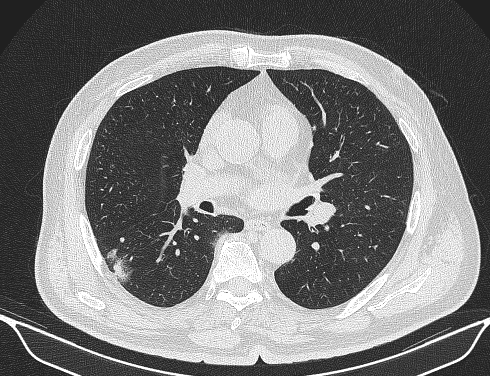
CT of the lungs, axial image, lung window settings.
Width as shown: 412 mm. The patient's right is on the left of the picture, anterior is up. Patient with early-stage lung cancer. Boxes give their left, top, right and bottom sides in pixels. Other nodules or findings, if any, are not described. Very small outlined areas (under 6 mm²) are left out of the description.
On this image: Mass in the mid right lung, posteriorly, about 32 by 22 mm in this plane. Position: left=106, top=249, right=133, bottom=283.
Summary: This is the known early-stage lung cancer.